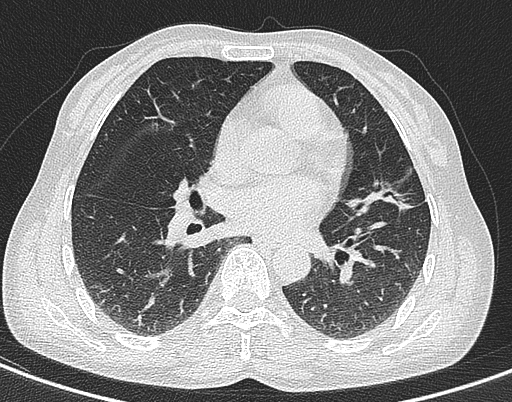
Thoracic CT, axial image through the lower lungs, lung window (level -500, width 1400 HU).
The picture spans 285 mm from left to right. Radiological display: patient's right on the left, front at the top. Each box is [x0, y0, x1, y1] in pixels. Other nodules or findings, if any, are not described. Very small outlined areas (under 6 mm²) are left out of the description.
Description: Nodule within the lower left lung, with aerated lung around it, about 1.6 x 1.1 cm in this plane. Position: [379, 193, 404, 213].
Conclusion: Primary lung cancer should be considered.